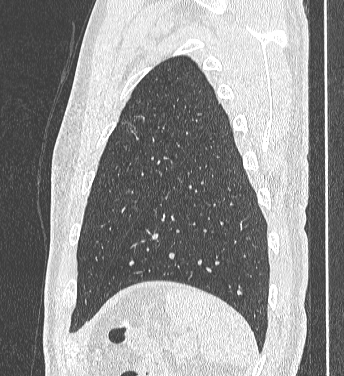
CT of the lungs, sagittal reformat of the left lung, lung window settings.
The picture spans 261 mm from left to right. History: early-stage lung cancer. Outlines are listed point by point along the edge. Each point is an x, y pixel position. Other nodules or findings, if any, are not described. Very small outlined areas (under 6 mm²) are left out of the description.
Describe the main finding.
This plane shows a nodule in the mid left lung, surrounded by aerated lung, toward the front, about 16 by 9 mm. In keeping with the known early-stage lung cancer.
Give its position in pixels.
Its edge follows 124,120 130,120 131,123 135,125 136,135 129,135 129,133 127,132 127,126 126,125 124,127 122,124 122,121.